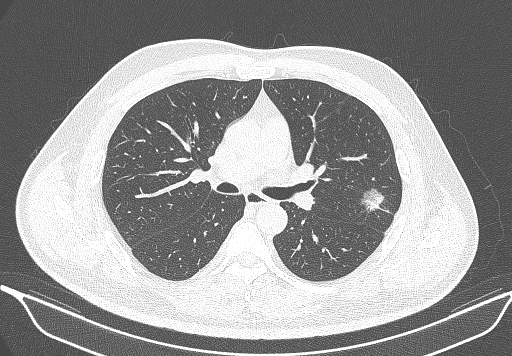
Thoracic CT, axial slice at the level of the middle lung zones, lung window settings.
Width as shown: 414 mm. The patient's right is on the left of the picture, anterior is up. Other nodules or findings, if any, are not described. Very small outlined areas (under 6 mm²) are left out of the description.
Findings: There is a nodule within the mid left lung, with aerated lung around it, measuring about 2.0 x 2.0 cm on this slice.
Conclusion: Suspicious for primary lung cancer.